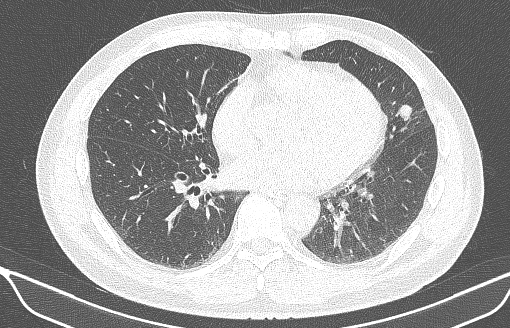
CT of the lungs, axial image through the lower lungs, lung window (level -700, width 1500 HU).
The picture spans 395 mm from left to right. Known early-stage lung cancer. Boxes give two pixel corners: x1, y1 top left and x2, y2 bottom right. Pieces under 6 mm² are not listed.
Description: A nodule is seen within the lower left lung, with aerated lung around it; it measures about 14 by 12 mm here. Its bounding box is x1=398 y1=104 x2=412 y2=120.
Impression: In keeping with the known early-stage lung cancer.